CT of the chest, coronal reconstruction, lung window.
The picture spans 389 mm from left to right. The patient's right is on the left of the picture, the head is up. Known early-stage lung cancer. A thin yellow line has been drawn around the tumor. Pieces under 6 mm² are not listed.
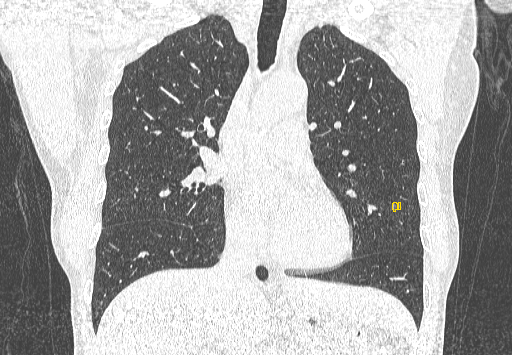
FINDINGS: A nodule is seen within the left lung, with aerated lung around it; it measures about 6 by 3 mm here. This plane passes near the tumor's edge.